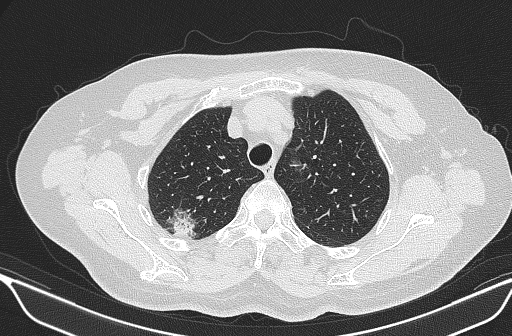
Thoracic CT, transverse slice at the level of the upper lung zones, lung window settings.
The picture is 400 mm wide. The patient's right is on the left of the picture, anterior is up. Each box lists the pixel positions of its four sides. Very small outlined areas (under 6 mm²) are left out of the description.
This slice shows a mass within the upper right lung, toward the back, about 3.0 x 2.3 cm. Its bounding box is left=168, top=208, right=195, bottom=241. Primary lung cancer should be considered.